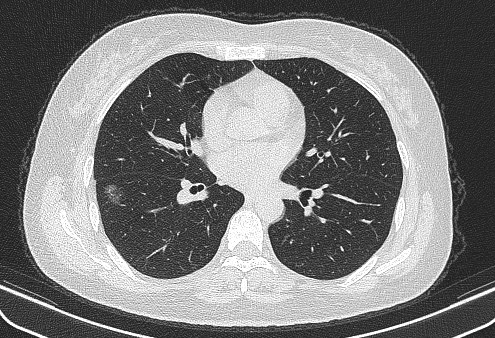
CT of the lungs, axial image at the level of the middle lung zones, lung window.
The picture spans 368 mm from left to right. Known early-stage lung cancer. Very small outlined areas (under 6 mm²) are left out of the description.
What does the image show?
A nodule is seen in the mid right lung, surrounded by aerated lung; it measures about 1.9 x 1.3 cm here. In keeping with the known early-stage lung cancer.